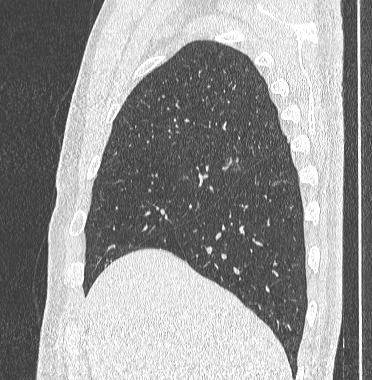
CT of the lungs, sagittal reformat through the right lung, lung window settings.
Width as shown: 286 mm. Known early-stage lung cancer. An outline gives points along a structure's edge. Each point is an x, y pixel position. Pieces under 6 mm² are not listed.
Findings: This plane shows a nodule within the mid right lung, with aerated lung around it, about 1.6 x 1.4 cm. Its edge follows 234,158 239,160 239,166 241,168 241,171 236,172 234,170 230,170 229,168 227,171 225,171 224,167 226,164 226,159.
IMPRESSION: This is the known early-stage lung cancer.